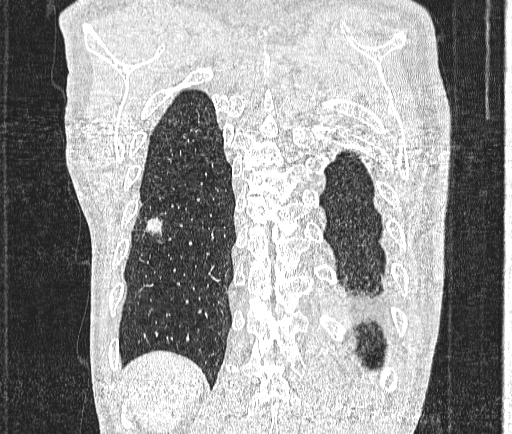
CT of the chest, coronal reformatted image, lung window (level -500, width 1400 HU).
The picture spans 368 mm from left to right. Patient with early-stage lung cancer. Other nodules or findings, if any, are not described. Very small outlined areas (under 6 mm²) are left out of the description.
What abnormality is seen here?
Solid nodule within the right lung, with aerated lung around it, about 1.7 x 1.6 cm in this plane. In keeping with the known early-stage lung cancer.